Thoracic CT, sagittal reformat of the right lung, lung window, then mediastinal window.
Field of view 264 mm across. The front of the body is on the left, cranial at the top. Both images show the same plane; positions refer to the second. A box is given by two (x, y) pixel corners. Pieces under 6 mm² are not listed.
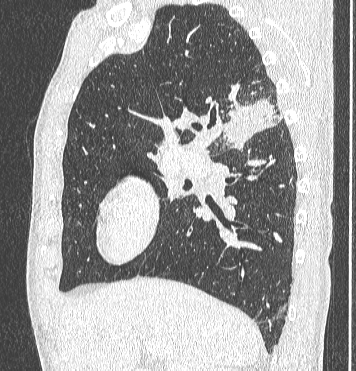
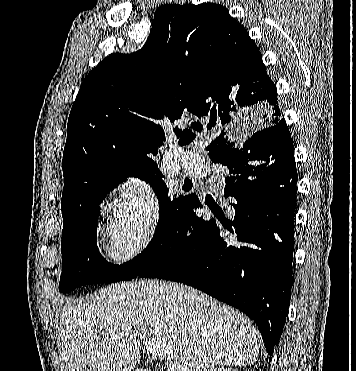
- Findings: Solid mass within the right lung, posteriorly, about 4.9 x 3.1 cm in this plane.
- Appearance: It has a median CT number of about 35 HU.
- Position: It lies within (216, 96)-(276, 149).
- Impression: Suspicious for primary lung cancer.